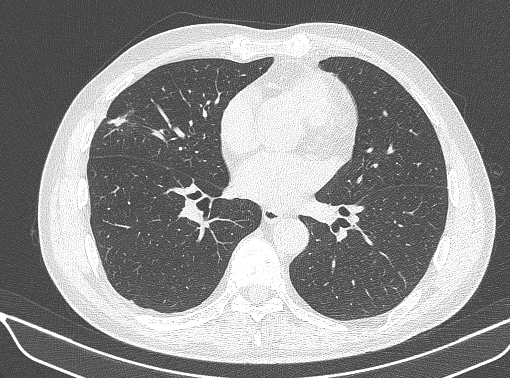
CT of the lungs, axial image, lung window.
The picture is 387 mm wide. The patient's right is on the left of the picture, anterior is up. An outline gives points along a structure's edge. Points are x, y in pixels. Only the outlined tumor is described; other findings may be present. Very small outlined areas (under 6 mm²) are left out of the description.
- Findings: This slice shows a solid nodule within the right lung, with aerated lung around it, anteriorly, about 17 by 14 mm.
- Position: Its outline runs through (121, 108) (124, 110) (126, 116) (129, 119) (129, 122) (127, 124) (123, 123) (121, 125) (109, 124) (108, 121) (111, 116) (116, 117) (121, 115) (119, 113) (119, 110).
- Impression: Primary lung cancer should be considered.